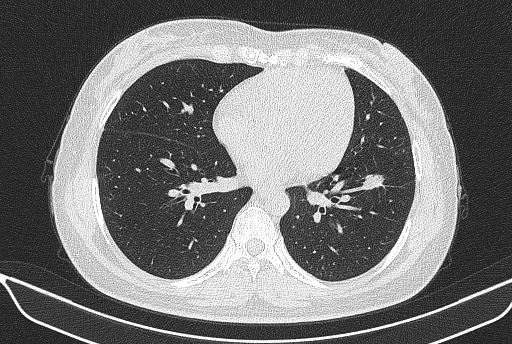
Chest CT, axial slice, lung window settings.
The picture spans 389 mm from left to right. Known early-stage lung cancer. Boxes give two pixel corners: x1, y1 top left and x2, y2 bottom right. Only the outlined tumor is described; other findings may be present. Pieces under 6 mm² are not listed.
On this image: A solid nodule is seen in the left lung, surrounded by aerated lung; it measures about 2.0 x 1.5 cm here. Its bounding box is x1=361 y1=173 x2=384 y2=189.
Conclusion: This is the known early-stage lung cancer.